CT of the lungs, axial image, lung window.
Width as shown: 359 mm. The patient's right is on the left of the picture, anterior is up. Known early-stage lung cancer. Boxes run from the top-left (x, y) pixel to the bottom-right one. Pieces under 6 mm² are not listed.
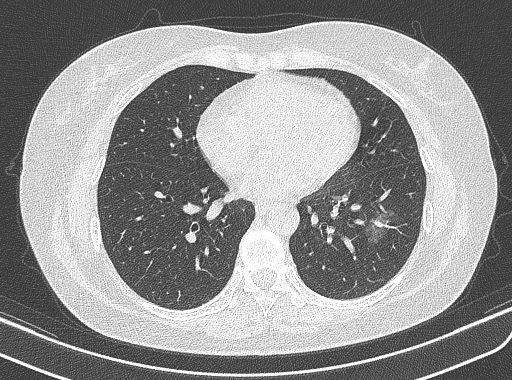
Findings: The outlined tumor is cut in two separate parts on this slice. The tumor lies within the left lung, with aerated lung around it. Part 1 measures about 26 by 17 mm. Part 2 measures about 5 by 4 mm. Part 1. Its bounding box is (368, 214) to (397, 240). Part 2. Location on the image: (399, 215) to (403, 220).
IMPRESSION: This is the known early-stage lung cancer.